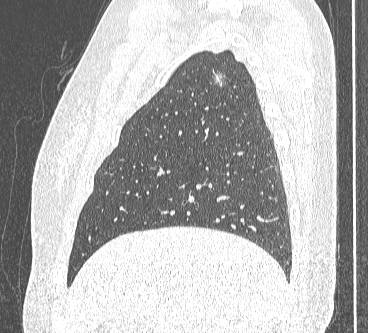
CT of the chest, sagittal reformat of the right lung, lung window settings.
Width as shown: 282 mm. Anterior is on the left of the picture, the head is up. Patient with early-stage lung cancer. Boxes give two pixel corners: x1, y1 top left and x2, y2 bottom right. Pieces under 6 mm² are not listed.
There is a nodule in the upper right lung, surrounded by aerated lung, measuring about 1.4 x 1.3 cm on this plane. Its bounding box is x1=211 y1=73 x2=225 y2=87. This is the known early-stage lung cancer.